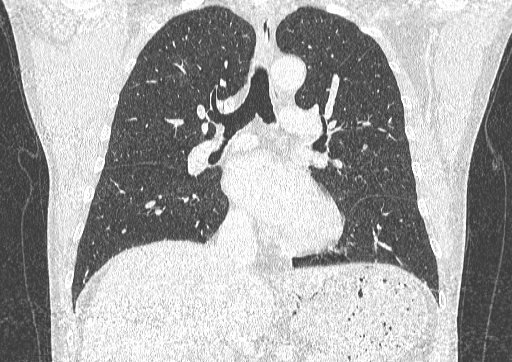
CT of the chest, coronal reformat, lung window (level -600, width 1600 HU).
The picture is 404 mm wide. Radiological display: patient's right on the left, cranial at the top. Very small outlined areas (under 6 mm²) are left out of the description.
On this image: A nodule is seen in the upper right lung, surrounded by aerated lung; it measures about 17 x 7 mm here. Only the margin of the tumor lies in this plane.